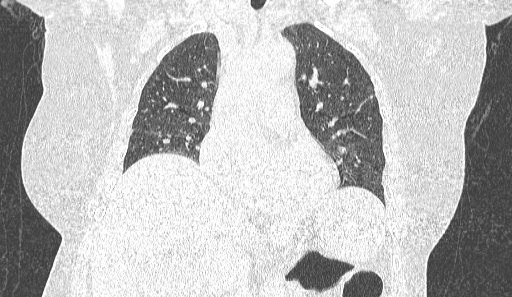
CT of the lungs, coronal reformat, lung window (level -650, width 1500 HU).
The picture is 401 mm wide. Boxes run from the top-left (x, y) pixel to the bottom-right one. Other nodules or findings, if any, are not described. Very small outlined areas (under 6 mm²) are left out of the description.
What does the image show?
A nodule is seen within the mid left lung; it measures about 7 x 5 mm here. This plane passes near the tumor's edge.
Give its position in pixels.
Position: (369, 92) to (374, 99).